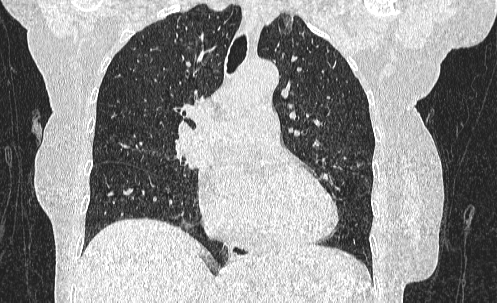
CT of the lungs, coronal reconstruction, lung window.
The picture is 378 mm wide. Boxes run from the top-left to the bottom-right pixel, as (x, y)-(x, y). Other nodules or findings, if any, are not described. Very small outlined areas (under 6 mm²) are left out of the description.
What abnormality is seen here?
This plane shows a nodule within the upper left lung, about 11 x 8 mm. Primary lung cancer should be considered.
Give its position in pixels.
Position: (284, 16)-(292, 28).